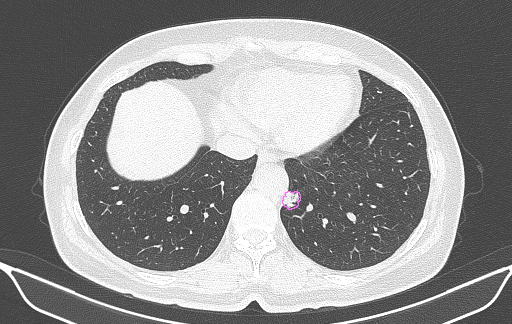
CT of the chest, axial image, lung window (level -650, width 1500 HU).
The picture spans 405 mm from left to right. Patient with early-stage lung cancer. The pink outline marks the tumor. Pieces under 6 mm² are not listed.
This slice shows a solid nodule within the lower left lung, about 15 by 13 mm. This is the known early-stage lung cancer.